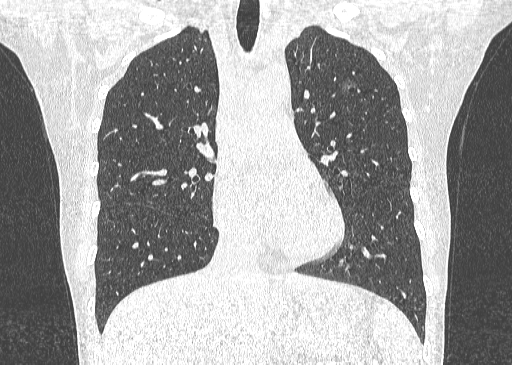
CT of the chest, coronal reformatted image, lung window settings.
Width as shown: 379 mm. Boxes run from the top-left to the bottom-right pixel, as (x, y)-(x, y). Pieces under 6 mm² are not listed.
Findings: Nodule in the upper left lung, surrounded by aerated lung, about 15 by 15 mm in this plane. Location on the image: (341, 78)-(359, 94).
Impression: Primary lung cancer should be considered.